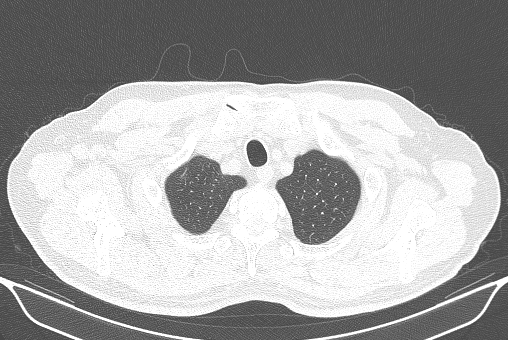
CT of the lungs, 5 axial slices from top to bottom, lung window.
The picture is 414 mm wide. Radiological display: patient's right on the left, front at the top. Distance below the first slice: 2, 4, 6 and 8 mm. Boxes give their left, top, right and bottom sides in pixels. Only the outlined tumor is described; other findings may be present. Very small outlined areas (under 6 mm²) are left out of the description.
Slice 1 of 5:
Nodule in the upper right lung, surrounded by aerated lung, about 7 by 7 mm in this plane. Location on the image: left=181, top=172, right=188, bottom=179.
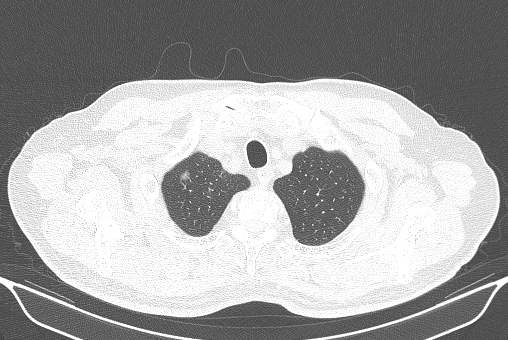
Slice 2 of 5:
At this level it is about 11 x 10 mm. Position: left=179, top=171, right=190, bottom=181.
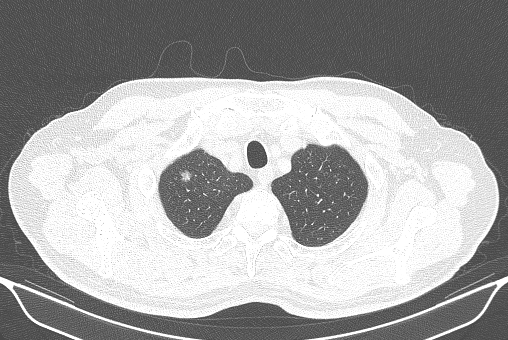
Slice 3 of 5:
It measures about 12 by 10 mm on this slice. Position: left=179, top=170, right=192, bottom=182.
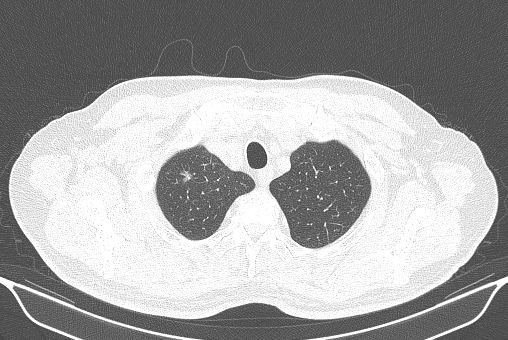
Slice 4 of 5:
The nodule measures about 11 by 10 mm here. Position: left=181, top=170, right=193, bottom=181.
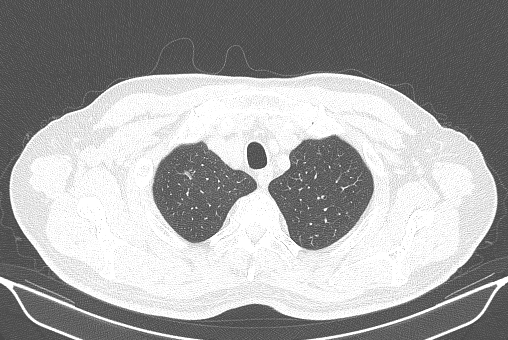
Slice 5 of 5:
It measures about 11 x 8 mm on this slice. Location on the image: left=184, top=170, right=194, bottom=181.
Impression: The nodule measures 12 x 10 mm at its widest and spans 12 mm craniocaudally. Suspicious for primary lung cancer.